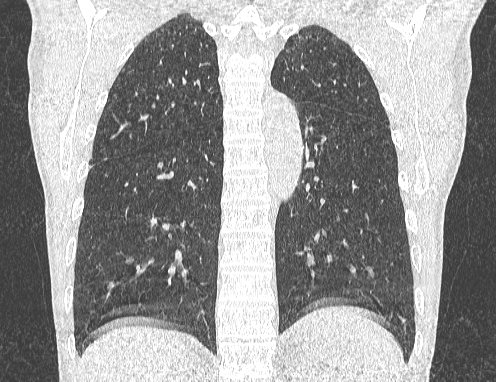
CT of the chest, coronal reformatted image, lung window (level -600, width 1600 HU).
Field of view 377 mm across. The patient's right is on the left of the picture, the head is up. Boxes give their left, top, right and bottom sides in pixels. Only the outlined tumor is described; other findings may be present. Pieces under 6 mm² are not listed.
- Findings: Nodule in the upper left lung, surrounded by aerated lung, about 5 by 3 mm in this plane. Only the margin of the tumor lies in this plane.
- Position: It lies within left=298, top=34, right=301, bottom=40.